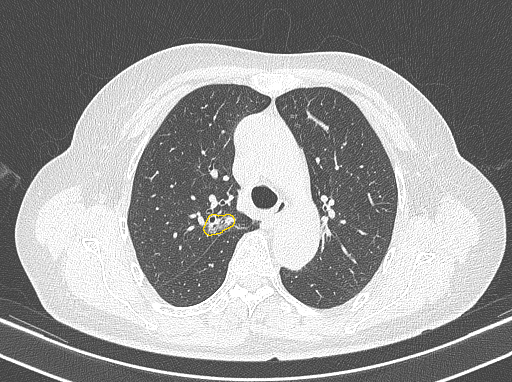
Thoracic CT, transverse slice, lung window (level -650, width 1500 HU).
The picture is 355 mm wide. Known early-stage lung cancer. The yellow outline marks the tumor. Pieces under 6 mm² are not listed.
This slice shows a lesion within the right lung, about 22 x 13 mm. This slice lies near the lower end of the tumor.